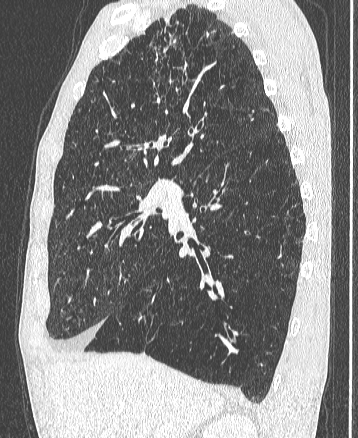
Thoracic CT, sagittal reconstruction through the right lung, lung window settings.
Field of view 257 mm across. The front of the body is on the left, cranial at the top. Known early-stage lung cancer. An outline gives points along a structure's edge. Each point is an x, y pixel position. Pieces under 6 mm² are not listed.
Findings: Nodule within the upper right lung, with aerated lung around it, about 5 x 4 mm in this plane. Only the margin of the tumor lies in this plane. Its edge follows 166,42 171,42 171,45 169,46 166,45.